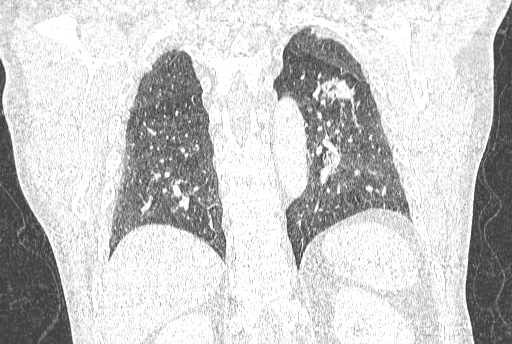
Thoracic CT, coronal reformat, lung window settings.
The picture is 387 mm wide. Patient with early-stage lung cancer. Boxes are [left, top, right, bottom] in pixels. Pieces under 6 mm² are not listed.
{"findings": "This plane shows a mass in the left lung, surrounded by aerated lung, about 32 x 26 mm.", "position": "Its bounding box is [316, 78, 355, 106].", "impression": "In keeping with the known early-stage lung cancer."}